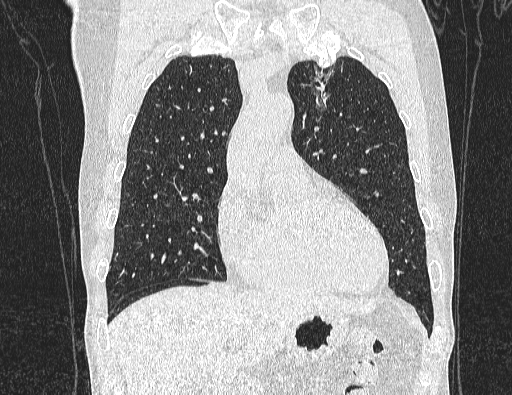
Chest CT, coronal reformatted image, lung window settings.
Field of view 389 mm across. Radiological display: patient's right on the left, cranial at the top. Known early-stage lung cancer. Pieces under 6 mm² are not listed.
There is a nodule within the upper left lung, with aerated lung around it, measuring about 38 by 23 mm on this plane. This is the known early-stage lung cancer.